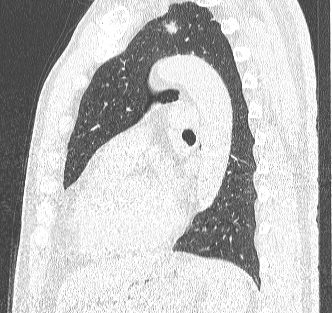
CT of the chest, sagittal reformatted image through the left lung, lung window settings.
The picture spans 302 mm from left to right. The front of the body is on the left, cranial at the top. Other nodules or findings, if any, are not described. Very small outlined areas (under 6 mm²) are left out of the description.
Findings: Nodule within the upper left lung, with aerated lung around it, about 2.2 x 1.9 cm in this plane.
Impression: Suspicious for primary lung cancer.